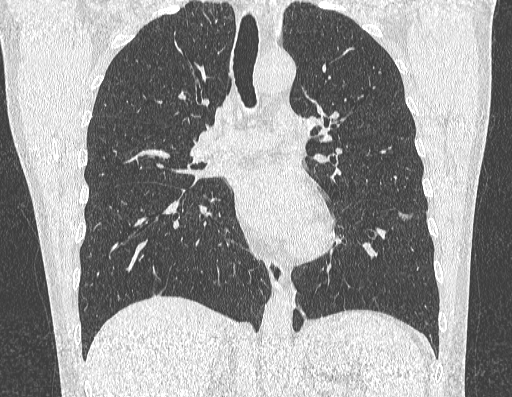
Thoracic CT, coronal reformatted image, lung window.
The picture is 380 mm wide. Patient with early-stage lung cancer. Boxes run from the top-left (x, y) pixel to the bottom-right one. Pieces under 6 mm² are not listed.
Findings: A nodule is seen in the left lung, surrounded by aerated lung; it measures about 12 x 8 mm here. Location on the image: (399, 212) to (413, 219).
Summary: In keeping with the known early-stage lung cancer.